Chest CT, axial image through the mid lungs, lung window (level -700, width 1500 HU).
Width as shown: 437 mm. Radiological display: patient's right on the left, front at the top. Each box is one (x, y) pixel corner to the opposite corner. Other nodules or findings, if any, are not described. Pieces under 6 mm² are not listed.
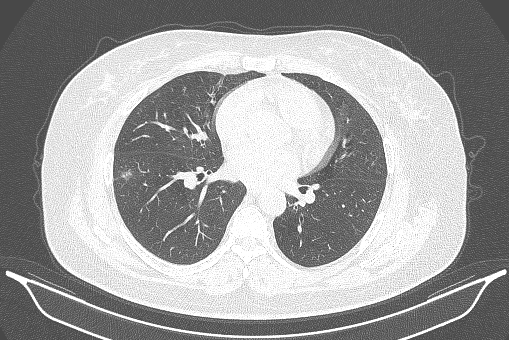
Nodule within the mid right lung, with aerated lung around it, about 9 by 9 mm in this plane. Location on the image: (122, 172) to (131, 180). Primary lung cancer should be considered.